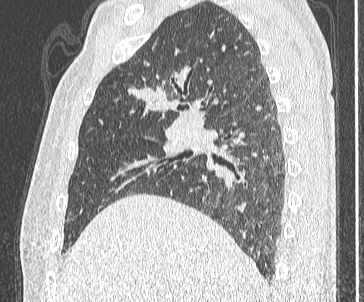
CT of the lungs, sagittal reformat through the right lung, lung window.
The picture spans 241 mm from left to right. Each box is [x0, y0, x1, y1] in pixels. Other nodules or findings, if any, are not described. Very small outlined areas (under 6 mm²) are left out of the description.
- Findings: A solid mass is seen within the right lung, with aerated lung around it; it measures about 3.2 x 2.2 cm here.
- Position: [135, 85, 180, 112].
- Impression: Suspicious for primary lung cancer.